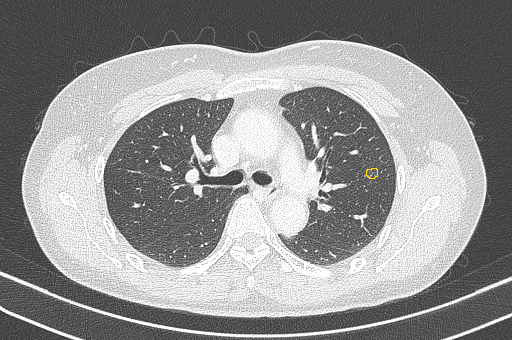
Thoracic CT, axial slice at the level of the middle lung zones, lung window.
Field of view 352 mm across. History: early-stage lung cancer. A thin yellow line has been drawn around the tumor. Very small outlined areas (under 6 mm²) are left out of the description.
There is a nodule within the mid left lung, with aerated lung around it, measuring about 8 x 7 mm on this slice. This slice lies near the lower end of the tumor.